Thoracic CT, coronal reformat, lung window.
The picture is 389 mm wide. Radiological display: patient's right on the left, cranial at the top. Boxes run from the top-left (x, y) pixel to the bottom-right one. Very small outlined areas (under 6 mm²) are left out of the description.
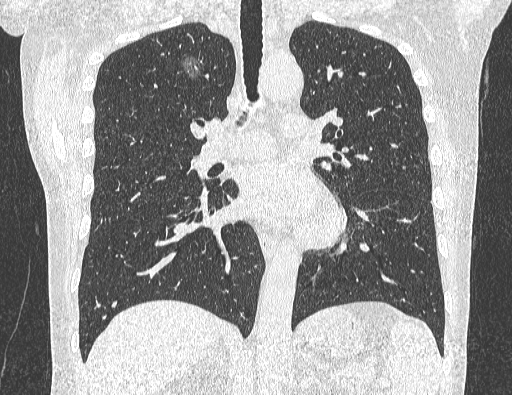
Findings: There is a pure ground-glass nodule within the upper right lung, with aerated lung around it, measuring about 2.1 x 1.5 cm on this plane. Position: (183, 55) to (199, 77).
Summary: Suspicious for primary lung cancer.